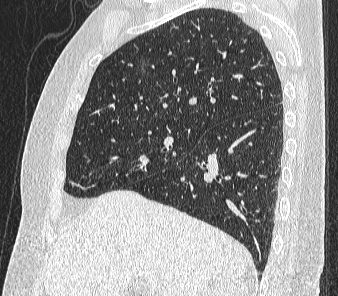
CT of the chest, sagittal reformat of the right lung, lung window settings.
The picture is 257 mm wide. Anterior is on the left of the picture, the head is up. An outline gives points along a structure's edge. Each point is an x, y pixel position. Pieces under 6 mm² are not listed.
FINDINGS: A nodule is seen in the upper right lung, surrounded by aerated lung, anteriorly; it measures about 14 by 12 mm here. Its edge follows 141,58 152,59 153,66 148,67 146,73 142,73 141,71 140,66.
Conclusion: Concerning for primary lung cancer.